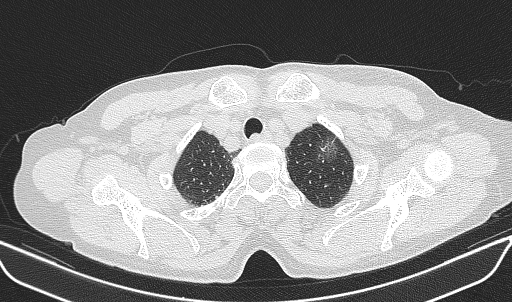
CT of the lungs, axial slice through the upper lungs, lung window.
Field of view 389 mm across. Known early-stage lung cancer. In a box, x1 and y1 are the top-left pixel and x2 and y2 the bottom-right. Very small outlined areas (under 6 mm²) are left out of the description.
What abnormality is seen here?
This slice shows a nodule within the upper left lung, with aerated lung around it, about 18 by 17 mm. This is the known early-stage lung cancer.
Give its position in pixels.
Position: x1=316 y1=141 x2=336 y2=162.